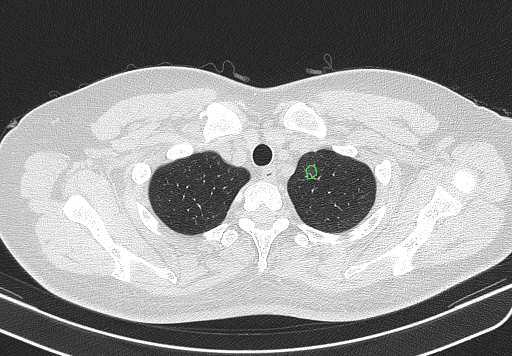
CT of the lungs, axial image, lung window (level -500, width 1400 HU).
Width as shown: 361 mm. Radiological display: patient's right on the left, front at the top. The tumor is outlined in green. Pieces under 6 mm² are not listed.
Description: A nodule is seen in the upper left lung, surrounded by aerated lung; it measures about 9 by 7 mm here.
Summary: Primary lung cancer should be considered.